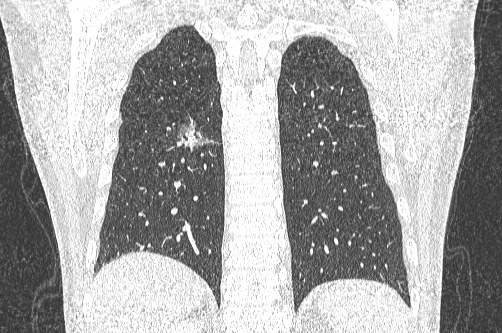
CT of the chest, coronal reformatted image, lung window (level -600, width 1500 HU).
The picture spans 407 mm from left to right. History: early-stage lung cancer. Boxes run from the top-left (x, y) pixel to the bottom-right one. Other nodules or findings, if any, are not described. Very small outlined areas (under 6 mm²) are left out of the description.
FINDINGS: Lesion within the mid right lung, with aerated lung around it, about 2.9 x 2.4 cm in this plane. Position: (176, 122) to (210, 150).
Impression: In keeping with the known early-stage lung cancer.